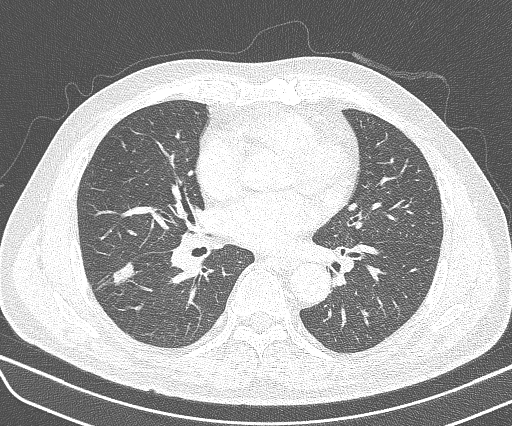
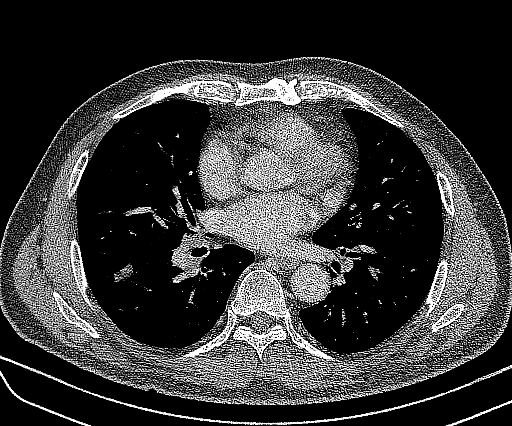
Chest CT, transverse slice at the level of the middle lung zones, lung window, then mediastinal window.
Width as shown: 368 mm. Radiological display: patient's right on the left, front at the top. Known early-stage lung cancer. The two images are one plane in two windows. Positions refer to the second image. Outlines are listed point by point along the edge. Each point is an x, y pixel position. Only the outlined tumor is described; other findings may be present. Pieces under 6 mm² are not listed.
{"findings": "A solid nodule is seen in the mid right lung, surrounded by aerated lung; it measures about 19 x 12 mm here.", "position": "Its outline runs through 127,264 132,266 134,273 133,279 124,280 122,284 117,284 113,282 111,280 112,278 111,276 115,272 122,269.", "impression": "In keeping with the known early-stage lung cancer."}